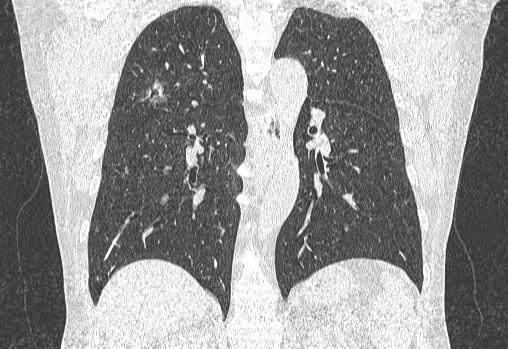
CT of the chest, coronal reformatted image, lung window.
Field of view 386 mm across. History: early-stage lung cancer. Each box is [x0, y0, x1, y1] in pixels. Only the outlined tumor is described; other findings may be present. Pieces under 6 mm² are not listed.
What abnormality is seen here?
A nodule is seen in the upper right lung, surrounded by aerated lung; it measures about 2.2 x 1.6 cm here. This is the known early-stage lung cancer.
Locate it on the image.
Its bounding box is [147, 76, 165, 103].